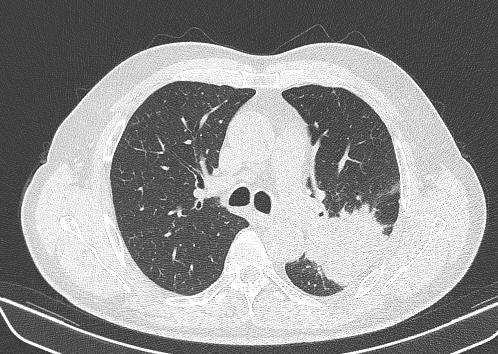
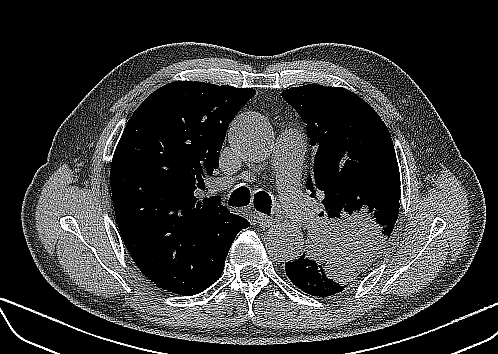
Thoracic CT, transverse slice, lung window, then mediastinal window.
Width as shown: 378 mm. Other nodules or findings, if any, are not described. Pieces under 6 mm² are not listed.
{"findings": "A solid mass is seen within the left lung, toward the back; it measures about 67 x 56 mm here.", "appearance": "It has a median CT number of about 25 HU.", "impression": "Primary lung cancer should be considered."}